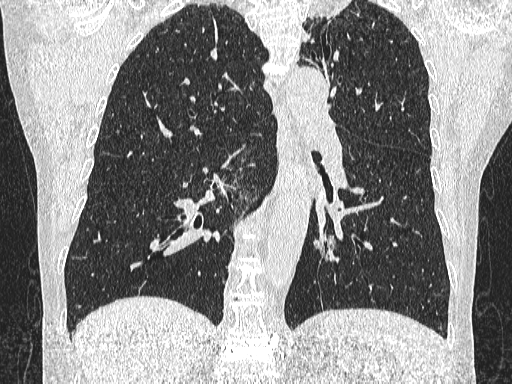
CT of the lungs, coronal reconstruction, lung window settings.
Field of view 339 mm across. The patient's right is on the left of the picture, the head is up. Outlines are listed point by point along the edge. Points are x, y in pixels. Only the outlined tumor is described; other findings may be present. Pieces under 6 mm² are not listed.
There is a nodule within the lower left lung, with aerated lung around it, measuring about 2.1 x 1.6 cm on this plane. Outline: 321,233 334,234 338,242 337,247 334,248 336,255 335,260 323,260 319,249 315,247 315,239. Suspicious for primary lung cancer.